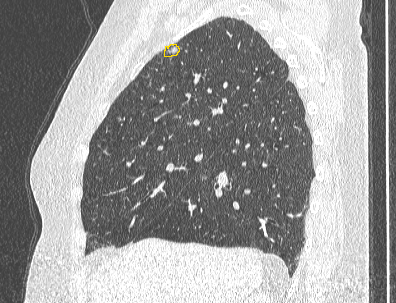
Chest CT, sagittal reformatted image of the right lung, lung window (level -650, width 1500 HU).
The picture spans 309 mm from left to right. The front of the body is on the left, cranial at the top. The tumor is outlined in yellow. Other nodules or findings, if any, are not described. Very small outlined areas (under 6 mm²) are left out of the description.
{"findings": "There is a nodule in the upper right lung, anteriorly, measuring about 12 by 9 mm on this plane.", "impression": "Primary lung cancer should be considered."}